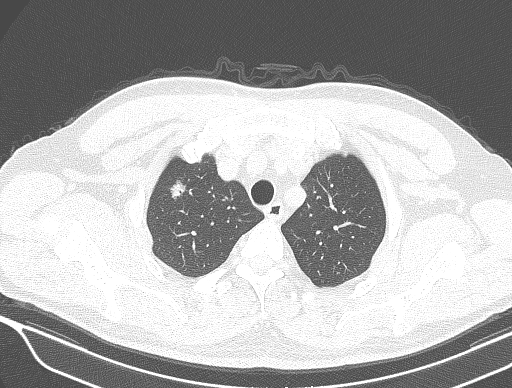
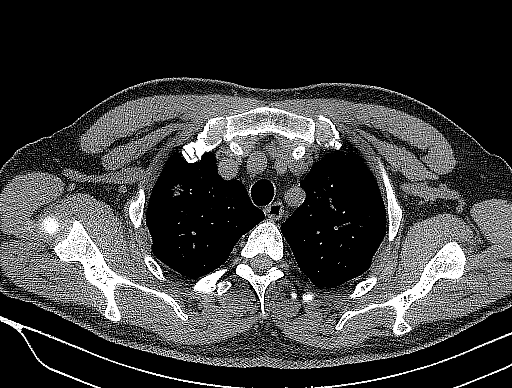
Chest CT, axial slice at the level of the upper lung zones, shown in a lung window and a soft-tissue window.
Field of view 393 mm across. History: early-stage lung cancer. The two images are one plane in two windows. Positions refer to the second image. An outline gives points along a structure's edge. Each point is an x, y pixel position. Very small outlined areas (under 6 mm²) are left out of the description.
Description: There is a nodule within the upper right lung, with aerated lung around it, toward the front, measuring about 15 by 14 mm on this slice. Its edge follows 176,180 182,183 186,183 188,185 188,188 182,192 183,193 182,196 180,197 178,196 175,198 172,195 171,187.
Impression: In keeping with the known early-stage lung cancer.